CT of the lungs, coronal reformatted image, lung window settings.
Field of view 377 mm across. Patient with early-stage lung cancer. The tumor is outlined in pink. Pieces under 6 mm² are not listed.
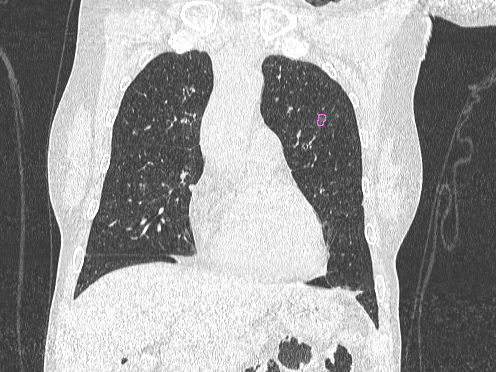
There is a nodule in the left lung, surrounded by aerated lung, measuring about 8 by 5 mm on this plane. This plane passes near the tumor's edge.